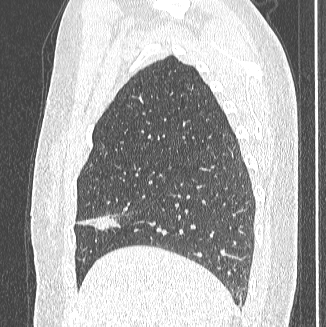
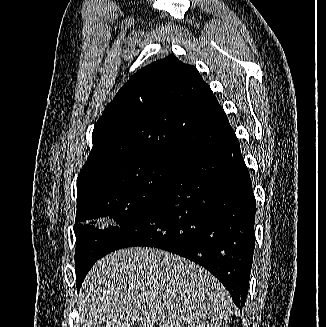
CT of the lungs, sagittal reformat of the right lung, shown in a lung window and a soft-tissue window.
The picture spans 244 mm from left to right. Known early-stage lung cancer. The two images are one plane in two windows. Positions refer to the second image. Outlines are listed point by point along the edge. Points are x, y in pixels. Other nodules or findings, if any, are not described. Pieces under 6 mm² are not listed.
- Findings: There is a solid nodule within the lower right lung, with aerated lung around it, toward the front, measuring about 22 x 14 mm on this plane.
- Position: Its outline runs through 107,213 115,213 115,219 113,220 114,227 113,228 104,227 102,230 96,231 92,230 90,227 91,221 94,220 96,223 100,215 106,215.
- Impression: In keeping with the known early-stage lung cancer.